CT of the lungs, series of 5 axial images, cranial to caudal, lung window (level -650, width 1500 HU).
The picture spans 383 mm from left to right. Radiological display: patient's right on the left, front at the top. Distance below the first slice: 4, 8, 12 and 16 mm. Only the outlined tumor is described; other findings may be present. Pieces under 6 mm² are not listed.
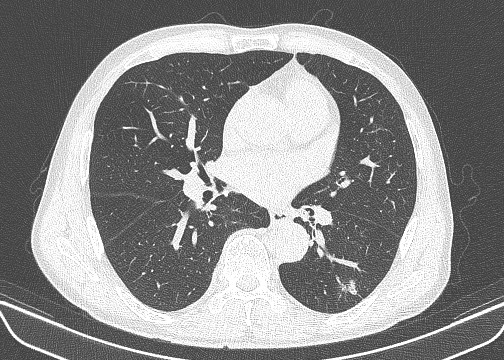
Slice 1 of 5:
Nodule in the mid left lung, surrounded by aerated lung, posteriorly, about 1.6 x 1.3 cm in this plane.
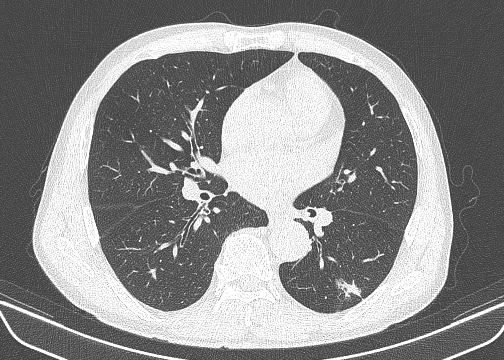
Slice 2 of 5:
It measures about 22 by 13 mm on this slice.
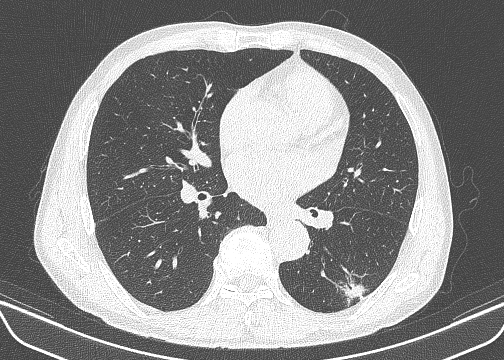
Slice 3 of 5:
There is a solid nodule within the mid left lung, toward the back, measuring about 2.3 x 1.7 cm on this slice.
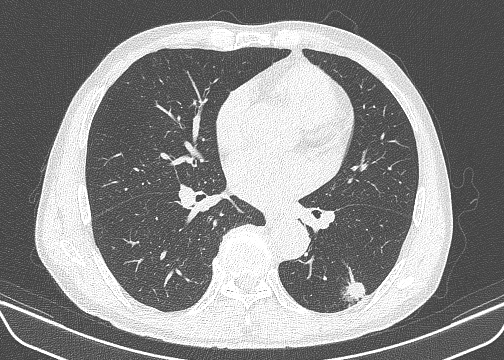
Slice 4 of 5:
This slice shows a solid nodule within the mid left lung, toward the back, about 22 x 19 mm.
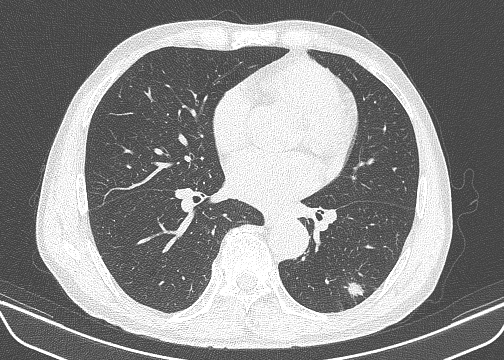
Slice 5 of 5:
Solid nodule in the left lung, surrounded by aerated lung, toward the back, about 18 x 13 mm in this plane.
Conclusion: Solid nodule measuring 22 x 19 mm on its widest slice and 23 mm from top to bottom, volume about 3.8 mL. Primary lung cancer should be considered.